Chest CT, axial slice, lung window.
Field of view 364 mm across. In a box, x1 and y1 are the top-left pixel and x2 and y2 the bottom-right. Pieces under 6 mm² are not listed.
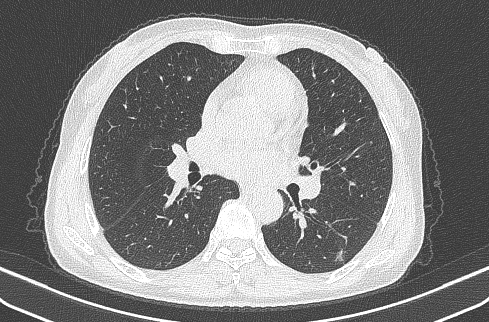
On this image: Nodule within the mid left lung, with aerated lung around it, toward the back, about 10 by 8 mm in this plane. Location on the image: x1=336 y1=249 x2=345 y2=262.
IMPRESSION: Primary lung cancer should be considered.